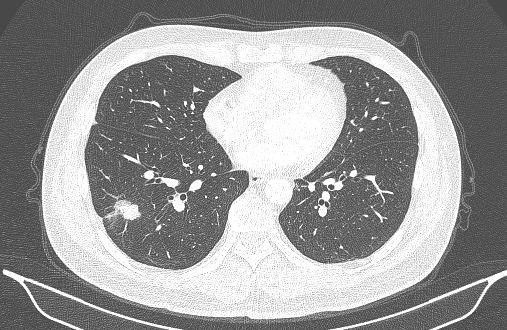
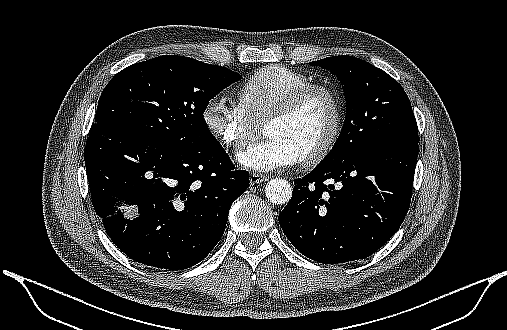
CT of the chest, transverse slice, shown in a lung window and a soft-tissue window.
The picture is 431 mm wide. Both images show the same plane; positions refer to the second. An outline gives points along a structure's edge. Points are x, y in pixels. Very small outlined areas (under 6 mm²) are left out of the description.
A solid nodule is seen within the lower right lung, with aerated lung around it, toward the back; it measures about 28 x 17 mm here. It has a median density of about 15 HU. Outline: (117, 199) (119, 200) (122, 199) (125, 202) (130, 202) (136, 204) (141, 214) (141, 218) (136, 220) (134, 219) (128, 220) (121, 216) (120, 214) (116, 213) (113, 208) (115, 205) (114, 202). Suspicious for primary lung cancer.